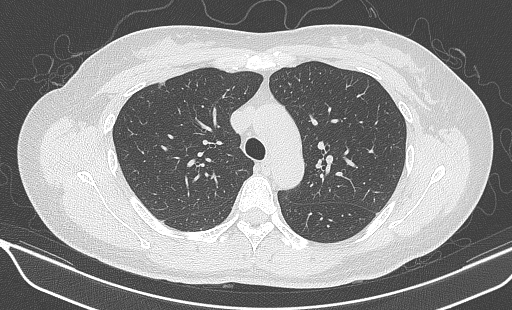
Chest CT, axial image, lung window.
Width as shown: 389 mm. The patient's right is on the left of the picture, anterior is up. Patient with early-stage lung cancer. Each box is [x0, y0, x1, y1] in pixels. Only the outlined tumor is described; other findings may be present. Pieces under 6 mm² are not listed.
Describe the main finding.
A nodule is seen in the right lung, toward the front; it measures about 12 x 9 mm here. This is the known early-stage lung cancer.
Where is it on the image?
It lies within [159, 81, 171, 94].